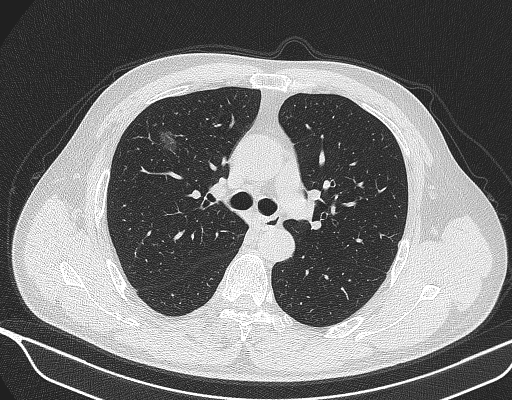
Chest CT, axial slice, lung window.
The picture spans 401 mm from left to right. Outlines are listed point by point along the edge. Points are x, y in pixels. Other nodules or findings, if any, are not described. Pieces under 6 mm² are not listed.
On this image: A ground-glass nodule is seen in the mid right lung, surrounded by aerated lung, anteriorly; it measures about 19 by 11 mm here. Its edge follows 167,131 170,132 177,148 176,151 174,152 164,146 165,144 163,143 160,136 161,133.
Conclusion: Concerning for primary lung cancer.